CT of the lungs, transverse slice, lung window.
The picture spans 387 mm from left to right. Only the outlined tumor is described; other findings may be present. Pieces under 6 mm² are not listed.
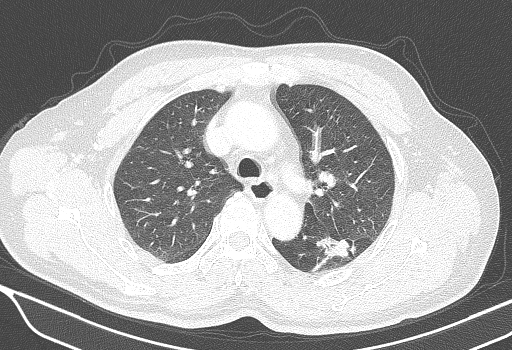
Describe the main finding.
A mass is seen within the left lung, with aerated lung around it, posteriorly; it measures about 32 x 16 mm here. Suspicious for primary lung cancer.